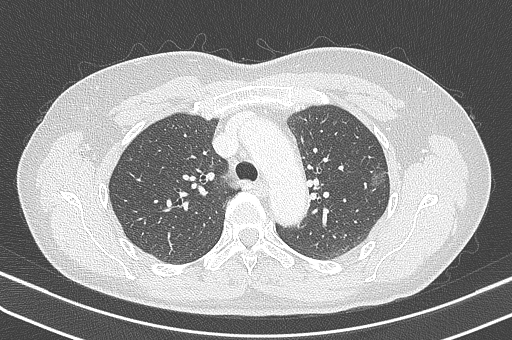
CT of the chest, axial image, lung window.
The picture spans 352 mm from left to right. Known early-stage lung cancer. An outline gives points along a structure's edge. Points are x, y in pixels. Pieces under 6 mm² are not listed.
On this image: Nodule in the left lung, about 16 x 12 mm in this plane. Its edge follows 377,167 380,170 384,168 386,170 387,176 384,178 386,181 383,184 383,186 375,188 371,184 371,177 374,173 374,168 375,169.
Impression: In keeping with the known early-stage lung cancer.